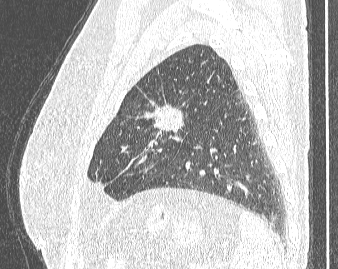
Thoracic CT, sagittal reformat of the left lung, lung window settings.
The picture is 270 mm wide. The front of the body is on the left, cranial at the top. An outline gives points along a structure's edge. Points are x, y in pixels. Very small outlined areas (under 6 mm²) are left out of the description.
On this image: There is a solid mass in the mid left lung, surrounded by aerated lung, measuring about 3.3 x 2.8 cm on this plane. Outline: 154,103 173,105 175,108 177,108 181,111 183,127 181,127 179,130 165,130 163,137 159,137 155,133 156,129 154,128 154,121 146,120 145,118 145,115 149,111 151,113 152,112.
Impression: Concerning for primary lung cancer.